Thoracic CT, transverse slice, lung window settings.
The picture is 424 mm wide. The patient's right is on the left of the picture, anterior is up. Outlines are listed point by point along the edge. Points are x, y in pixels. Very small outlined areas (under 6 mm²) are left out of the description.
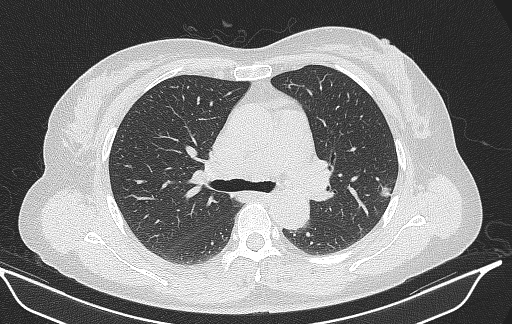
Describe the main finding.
This slice shows a nodule in the left lung, about 14 by 10 mm. Primary lung cancer should be considered.
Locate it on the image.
Its edge follows (383, 186) (388, 187) (390, 186) (388, 198) (385, 197) (384, 200) (379, 195) (381, 188).